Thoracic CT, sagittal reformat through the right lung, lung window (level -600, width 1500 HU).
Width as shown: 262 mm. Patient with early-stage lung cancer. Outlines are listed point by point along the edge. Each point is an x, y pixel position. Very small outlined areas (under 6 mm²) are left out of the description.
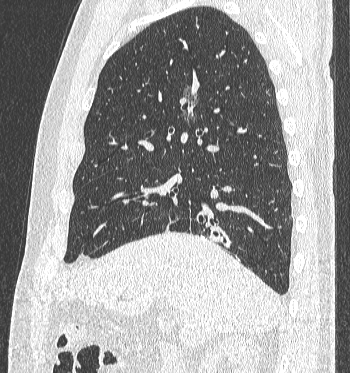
Findings: Nodule in the right lung, surrounded by aerated lung, about 28 x 16 mm in this plane. Its outline runs through (185, 86) (190, 86) (191, 88) (193, 88) (195, 92) (197, 92) (197, 105) (193, 106) (194, 113) (197, 116) (197, 118) (192, 122) (187, 122) (186, 119) (182, 119) (181, 114) (182, 111) (181, 98) (184, 93).
IMPRESSION: In keeping with the known early-stage lung cancer.